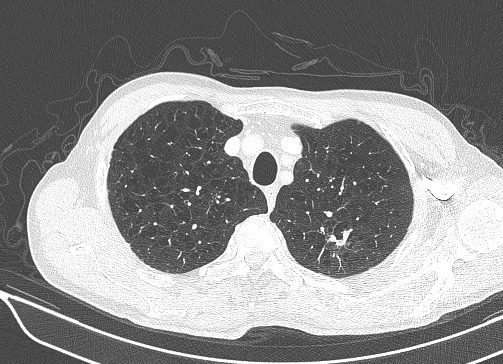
Chest CT, transverse slice through the upper lungs, lung window settings.
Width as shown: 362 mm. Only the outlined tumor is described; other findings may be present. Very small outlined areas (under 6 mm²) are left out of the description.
This slice shows a nodule within the upper left lung, with aerated lung around it, toward the back, about 1.6 x 1.1 cm. This slice lies near the lower end of the tumor.